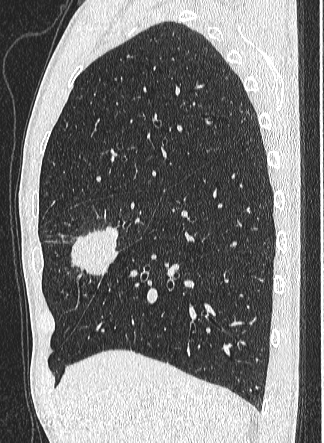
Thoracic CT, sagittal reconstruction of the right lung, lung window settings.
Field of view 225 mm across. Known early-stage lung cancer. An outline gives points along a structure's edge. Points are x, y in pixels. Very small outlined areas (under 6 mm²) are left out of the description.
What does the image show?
This plane shows a solid mass in the right lung, surrounded by aerated lung, toward the front, about 3.9 x 3.2 cm. This is the known early-stage lung cancer.
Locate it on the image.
Outline: 97,228 116,229 117,243 115,247 117,253 111,261 110,269 107,270 105,274 100,274 98,277 94,277 92,274 85,273 75,266 71,257 71,247 76,243 79,237 83,234 87,234 89,229 95,231.